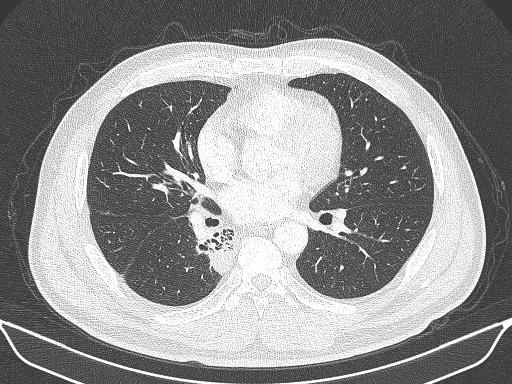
CT of the chest, transverse slice at the level of the middle lung zones, lung window settings.
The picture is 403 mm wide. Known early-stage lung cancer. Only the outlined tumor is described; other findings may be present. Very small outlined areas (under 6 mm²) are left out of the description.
Solid mass within the mid right lung, posteriorly, about 36 by 30 mm in this plane. In keeping with the known early-stage lung cancer.